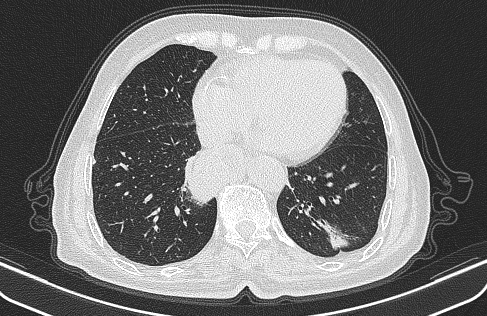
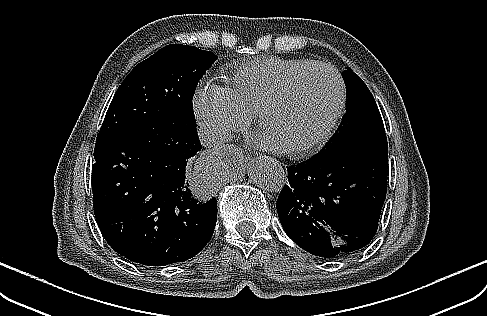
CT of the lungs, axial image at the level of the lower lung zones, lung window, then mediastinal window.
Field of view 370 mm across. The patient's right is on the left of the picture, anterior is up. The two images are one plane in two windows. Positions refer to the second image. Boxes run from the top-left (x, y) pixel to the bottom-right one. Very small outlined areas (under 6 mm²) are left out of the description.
Description: There is a mass in the lower left lung, surrounded by aerated lung, toward the back, measuring about 3.0 x 1.8 cm on this slice. Position: (318, 219) to (347, 249).
Summary: Concerning for primary lung cancer.